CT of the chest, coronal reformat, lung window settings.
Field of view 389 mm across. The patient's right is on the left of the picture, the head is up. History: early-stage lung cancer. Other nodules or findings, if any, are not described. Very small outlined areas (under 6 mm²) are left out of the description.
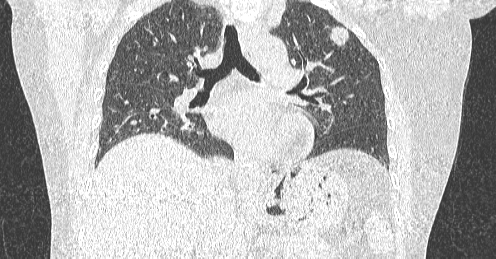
On this image: A solid nodule is seen within the upper left lung; it measures about 20 by 16 mm here.
Summary: This is the known early-stage lung cancer.